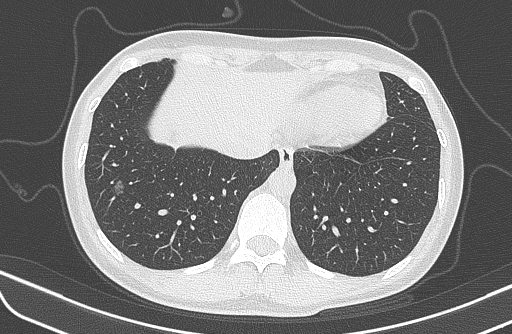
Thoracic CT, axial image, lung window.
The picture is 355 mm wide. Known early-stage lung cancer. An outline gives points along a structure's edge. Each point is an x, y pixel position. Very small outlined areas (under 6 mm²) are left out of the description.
This slice shows a ground-glass nodule within the lower right lung, with aerated lung around it, about 10 by 8 mm. Its outline runs through 118,181 120,181 122,183 122,186 125,188 125,191 122,194 117,193 114,189 114,186. This is the known early-stage lung cancer.